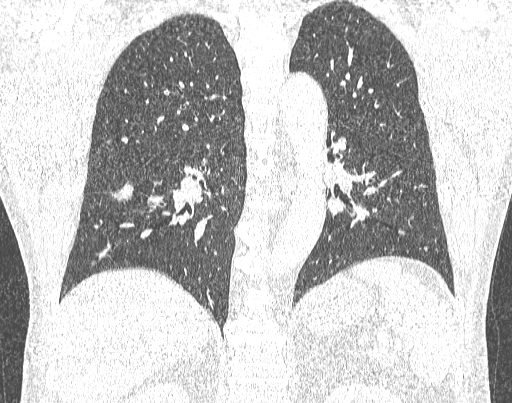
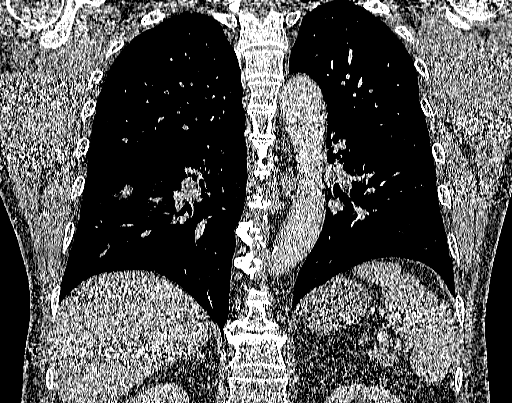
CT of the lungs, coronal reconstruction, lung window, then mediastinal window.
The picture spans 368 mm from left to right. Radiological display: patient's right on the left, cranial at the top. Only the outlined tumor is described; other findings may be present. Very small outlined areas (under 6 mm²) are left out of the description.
- Findings: This plane shows a solid nodule in the right lung, surrounded by aerated lung, about 18 x 13 mm.
- Impression: Concerning for primary lung cancer.